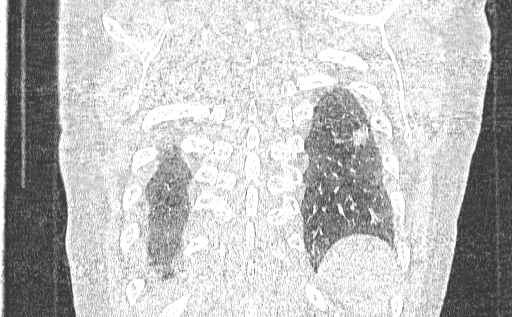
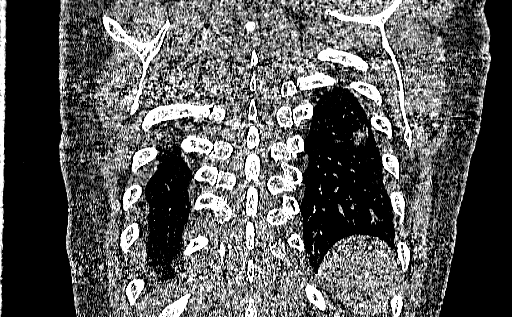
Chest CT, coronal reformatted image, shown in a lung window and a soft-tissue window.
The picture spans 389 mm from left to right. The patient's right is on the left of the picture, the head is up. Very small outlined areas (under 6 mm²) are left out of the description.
On this image: There is a solid nodule within the mid left lung, measuring about 2.0 x 1.3 cm on this plane.
Conclusion: Concerning for primary lung cancer.